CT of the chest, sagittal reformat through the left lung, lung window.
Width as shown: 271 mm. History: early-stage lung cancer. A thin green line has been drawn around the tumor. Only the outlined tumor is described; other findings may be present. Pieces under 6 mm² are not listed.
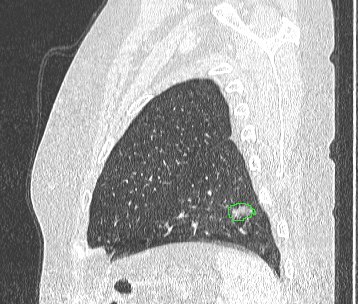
Description: This plane shows a nodule in the lower left lung, surrounded by aerated lung, toward the back, about 18 x 13 mm.
Summary: This is the known early-stage lung cancer.